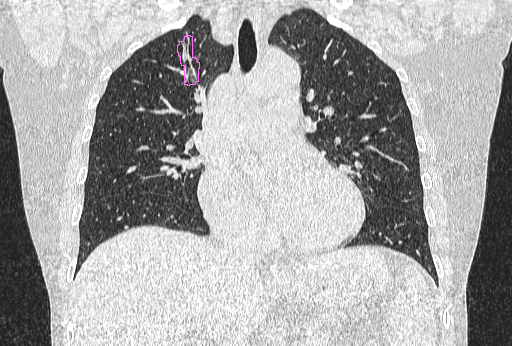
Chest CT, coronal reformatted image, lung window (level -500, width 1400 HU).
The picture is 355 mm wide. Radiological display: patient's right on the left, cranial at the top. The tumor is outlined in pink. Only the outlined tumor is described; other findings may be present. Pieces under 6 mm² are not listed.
Findings: Nodule within the upper right lung, with aerated lung around it, about 34 by 15 mm in this plane.
Impression: Primary lung cancer should be considered.